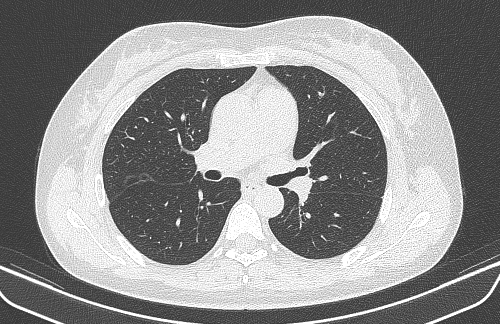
CT of the chest, axial slice, lung window.
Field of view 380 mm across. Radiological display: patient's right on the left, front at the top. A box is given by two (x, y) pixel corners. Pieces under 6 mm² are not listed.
A nodule is seen within the mid right lung, with aerated lung around it; it measures about 7 x 6 mm here. This slice lies near the lower end of the tumor. It lies within (144, 175)-(151, 182).